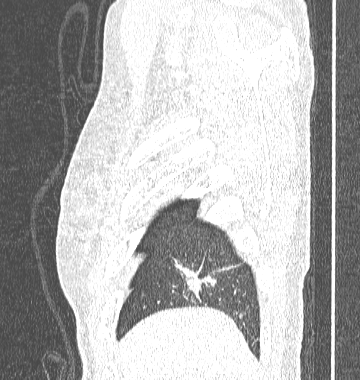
Thoracic CT, sagittal reformat of the right lung, lung window settings.
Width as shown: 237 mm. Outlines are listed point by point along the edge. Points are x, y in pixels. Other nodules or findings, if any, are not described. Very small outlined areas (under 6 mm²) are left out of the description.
On this image: Lesion within the lower right lung, with aerated lung around it, about 2.6 x 1.5 cm in this plane. Its outline runs through 185,267 189,267 191,270 194,270 195,274 199,275 201,278 216,277 216,283 214,285 209,285 208,283 206,283 205,285 200,285 198,291 193,292 189,288 185,280 180,277 180,270 184,269.
IMPRESSION: Suspicious for primary lung cancer.